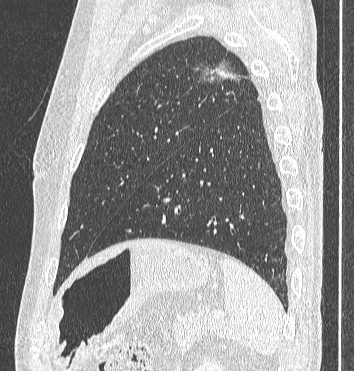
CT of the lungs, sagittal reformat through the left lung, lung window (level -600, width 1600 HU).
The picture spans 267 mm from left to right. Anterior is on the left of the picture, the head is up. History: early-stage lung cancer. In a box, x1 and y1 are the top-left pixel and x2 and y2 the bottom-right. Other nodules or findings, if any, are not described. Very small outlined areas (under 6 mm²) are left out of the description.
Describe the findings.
A mass is seen in the upper left lung, surrounded by aerated lung; it measures about 3.7 x 2.4 cm here. This is the known early-stage lung cancer.
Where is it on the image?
Its bounding box is x1=192 y1=58 x2=239 y2=83.